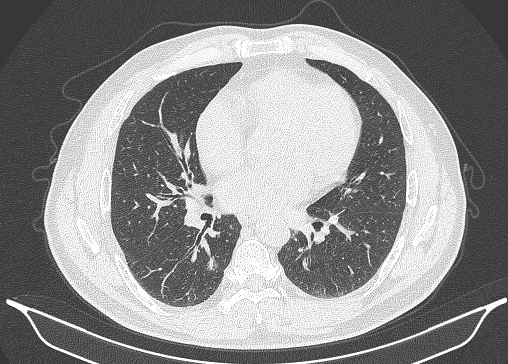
CT of the lungs, axial image, lung window settings.
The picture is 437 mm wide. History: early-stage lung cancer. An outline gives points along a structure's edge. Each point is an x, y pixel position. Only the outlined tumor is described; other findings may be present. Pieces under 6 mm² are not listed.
On this image: Nodule within the mid right lung, toward the back, about 18 by 14 mm in this plane. Its edge follows (213, 254) (217, 254) (220, 257) (221, 260) (218, 263) (219, 266) (217, 270) (210, 272) (207, 269) (206, 264) (207, 260) (206, 258) (207, 256) (209, 255) (212, 256).
Impression: This is the known early-stage lung cancer.